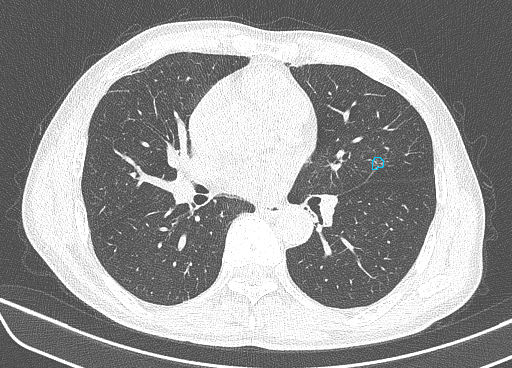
CT of the chest, axial image, lung window.
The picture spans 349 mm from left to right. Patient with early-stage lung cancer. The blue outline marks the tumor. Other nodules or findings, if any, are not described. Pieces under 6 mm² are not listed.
{"findings": "This slice shows a nodule in the mid left lung, surrounded by aerated lung, about 9 by 7 mm.", "impression": "In keeping with the known early-stage lung cancer."}